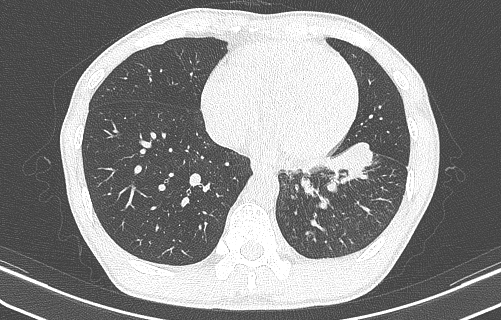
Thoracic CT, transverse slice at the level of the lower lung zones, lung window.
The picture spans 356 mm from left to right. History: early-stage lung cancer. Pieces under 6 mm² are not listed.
There is a solid mass within the lower left lung, measuring about 3.1 x 2.5 cm on this slice. In keeping with the known early-stage lung cancer.